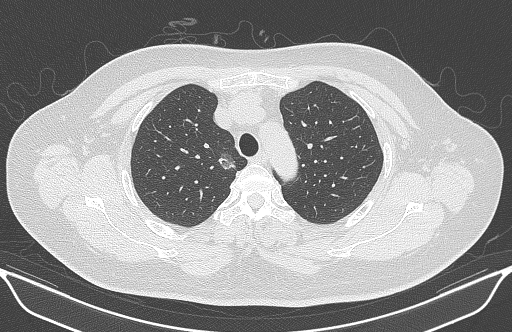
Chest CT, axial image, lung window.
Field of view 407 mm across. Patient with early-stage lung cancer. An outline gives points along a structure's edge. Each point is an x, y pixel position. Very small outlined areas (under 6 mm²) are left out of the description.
Description: This slice shows a nodule within the upper right lung, about 1.4 x 1.1 cm. Its edge follows (224, 153) (228, 153) (233, 160) (234, 163) (233, 167) (224, 167) (220, 163) (221, 156).
Impression: This is the known early-stage lung cancer.